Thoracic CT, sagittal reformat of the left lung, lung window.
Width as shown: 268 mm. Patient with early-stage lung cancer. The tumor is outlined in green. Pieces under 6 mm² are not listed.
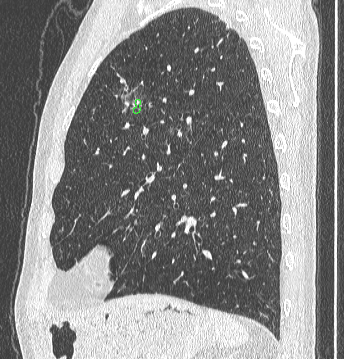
This plane shows a nodule within the left lung, with aerated lung around it, about 10 x 5 mm. Only the margin of the tumor lies in this plane.